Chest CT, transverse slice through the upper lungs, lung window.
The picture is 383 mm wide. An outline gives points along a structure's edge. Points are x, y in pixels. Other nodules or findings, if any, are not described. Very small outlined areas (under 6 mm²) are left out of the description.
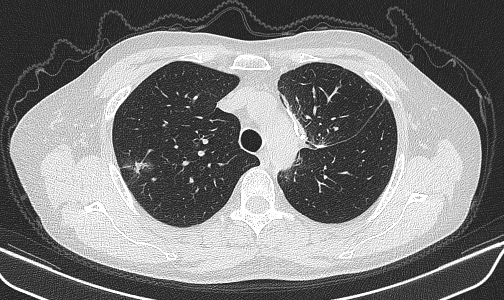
Description: There is a nodule in the upper right lung, surrounded by aerated lung, measuring about 2.8 x 1.9 cm on this slice. Its edge follows (122, 157) (134, 158) (140, 161) (143, 158) (150, 159) (151, 166) (149, 168) (149, 175) (151, 178) (149, 181) (147, 183) (143, 181) (142, 171) (136, 175) (132, 175) (127, 169) (124, 169) (122, 167) (123, 164) (120, 161).
Impression: Suspicious for primary lung cancer.